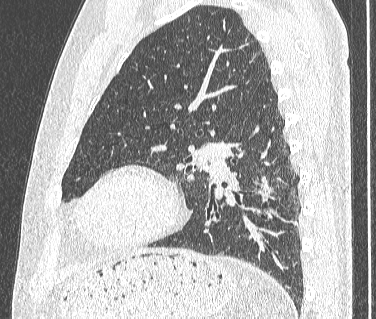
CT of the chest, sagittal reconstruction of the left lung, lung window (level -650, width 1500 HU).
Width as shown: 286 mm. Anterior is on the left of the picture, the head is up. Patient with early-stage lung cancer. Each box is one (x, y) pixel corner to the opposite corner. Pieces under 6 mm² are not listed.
Findings: The outlined tumor is cut in two separate parts on this plane. The tumor lies within the lower left lung, with aerated lung around it, toward the back. Part 1 measures about 22 x 15 mm. Part 2 measures about 6 by 5 mm. Part 1. Location on the image: (256, 176) to (274, 203). Part 2. It lies within (252, 176) to (257, 183).
Impression: This is the known early-stage lung cancer.